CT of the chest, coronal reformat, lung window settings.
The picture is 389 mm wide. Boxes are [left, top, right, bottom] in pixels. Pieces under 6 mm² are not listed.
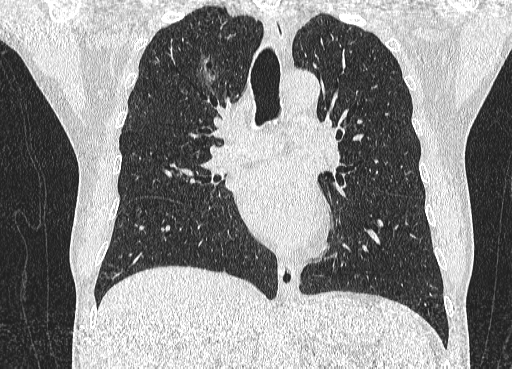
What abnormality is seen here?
A pure ground-glass nodule is seen within the upper right lung, with aerated lung around it; it measures about 24 x 22 mm here. Suspicious for primary lung cancer.
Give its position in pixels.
It lies within [196, 57, 222, 86].